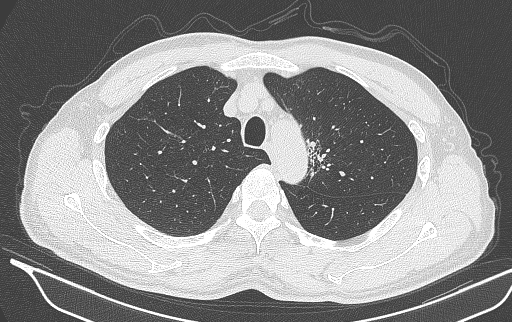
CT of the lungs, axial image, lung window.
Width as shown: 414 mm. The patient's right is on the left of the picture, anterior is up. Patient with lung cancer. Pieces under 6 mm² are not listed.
- Findings: There is a mass in the upper left lung, measuring about 30 by 16 mm on this slice.
- Impression: In keeping with the known lung cancer.